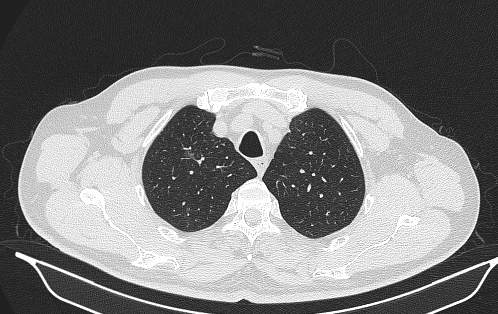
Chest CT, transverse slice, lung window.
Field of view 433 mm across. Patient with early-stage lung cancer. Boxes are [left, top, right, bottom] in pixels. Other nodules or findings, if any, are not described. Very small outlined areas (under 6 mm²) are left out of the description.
Findings: There is a nodule in the upper right lung, surrounded by aerated lung, measuring about 11 x 7 mm on this slice. This slice lies near the lower end of the tumor. It lies within [185, 152, 196, 159].